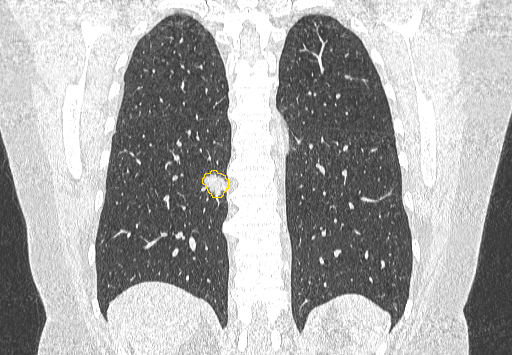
CT of the lungs, coronal reformatted image, lung window.
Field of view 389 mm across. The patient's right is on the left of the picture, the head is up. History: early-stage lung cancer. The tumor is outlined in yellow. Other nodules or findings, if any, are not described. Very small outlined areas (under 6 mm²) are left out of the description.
FINDINGS: This plane shows a solid nodule within the right lung, about 2.1 x 1.9 cm.
Conclusion: This is the known early-stage lung cancer.